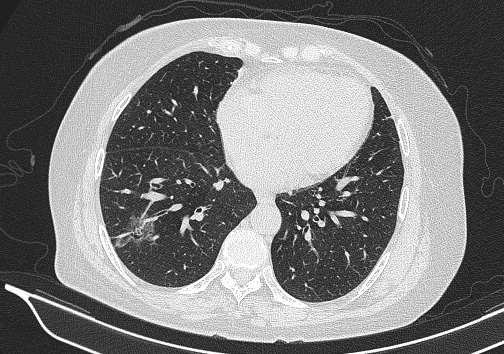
CT of the chest, axial slice, lung window (level -500, width 1400 HU).
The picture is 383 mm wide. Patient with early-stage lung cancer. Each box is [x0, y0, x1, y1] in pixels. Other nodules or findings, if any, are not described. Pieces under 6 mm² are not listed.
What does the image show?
Nodule in the lower right lung, surrounded by aerated lung, toward the back, about 27 by 26 mm in this plane. In keeping with the known early-stage lung cancer.
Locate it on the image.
It lies within [122, 210, 155, 244].